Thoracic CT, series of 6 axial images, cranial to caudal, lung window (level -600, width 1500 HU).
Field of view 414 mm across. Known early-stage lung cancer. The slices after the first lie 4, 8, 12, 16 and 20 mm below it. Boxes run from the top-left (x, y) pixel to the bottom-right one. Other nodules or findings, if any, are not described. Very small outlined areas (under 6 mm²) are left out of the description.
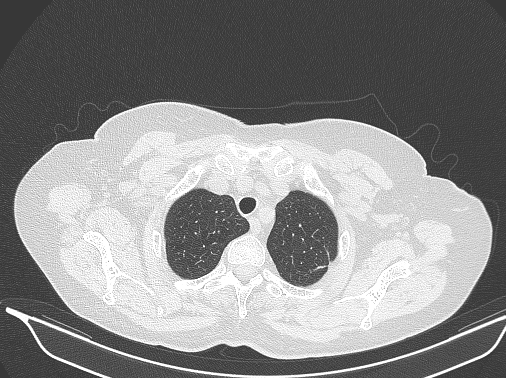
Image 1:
Nodule in the upper left lung, posteriorly, about 12 x 6 mm in this plane. The tumor is larger on the slices below. Location on the image: (314, 263) to (328, 270).
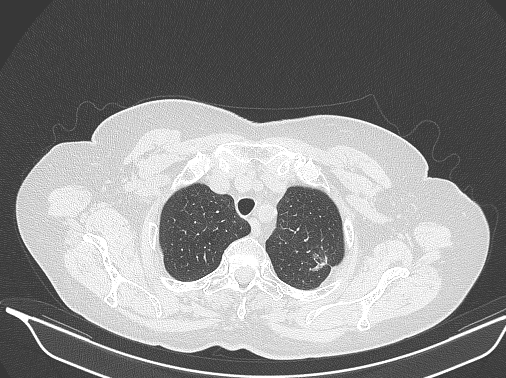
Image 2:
Nodule within the upper left lung, with aerated lung around it, toward the back, about 2.0 x 1.8 cm in this plane.
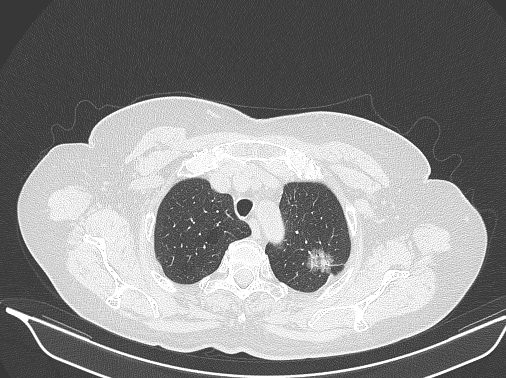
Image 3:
At this level it is about 2.4 x 2.3 cm.
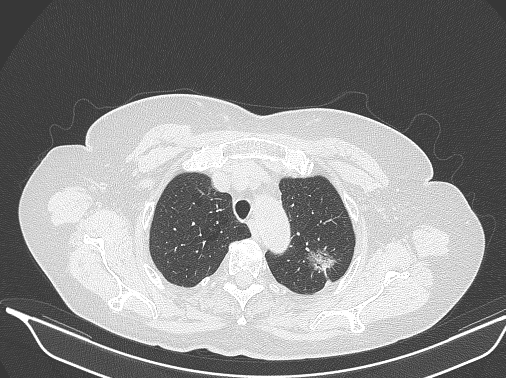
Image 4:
At this level it is about 2.7 x 2.2 cm.
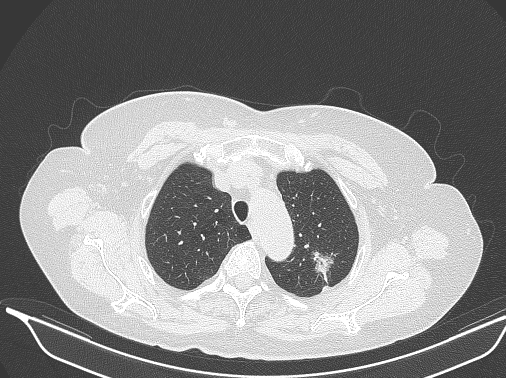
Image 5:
It measures about 2.6 x 2.0 cm on this slice.
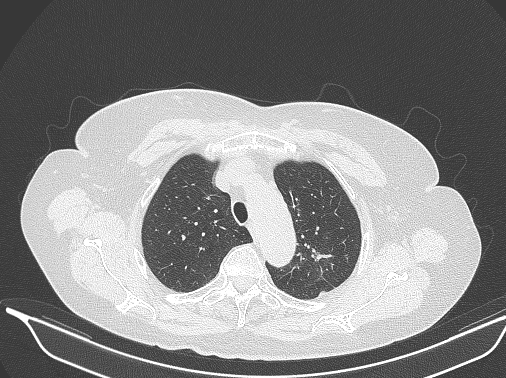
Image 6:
It measures about 8 by 6 mm on this slice. The tumor is larger on the slices above. Location on the image: (315, 256) to (323, 262).
Summary: The nodule measures 2.4 x 2.3 cm at its widest and spans 23 mm craniocaudally. In keeping with the known early-stage lung cancer.